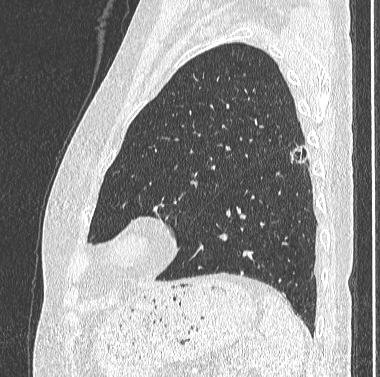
CT of the chest, sagittal reformat of the left lung, lung window.
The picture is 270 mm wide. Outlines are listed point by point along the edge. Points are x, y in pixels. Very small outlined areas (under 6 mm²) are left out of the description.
There is a nodule in the mid left lung, posteriorly, measuring about 1.5 x 1.5 cm on this plane. Its outline runs through 294,145 304,145 305,150 308,151 307,159 305,160 305,162 296,162 295,159 289,159 289,151 293,150. Suspicious for primary lung cancer.